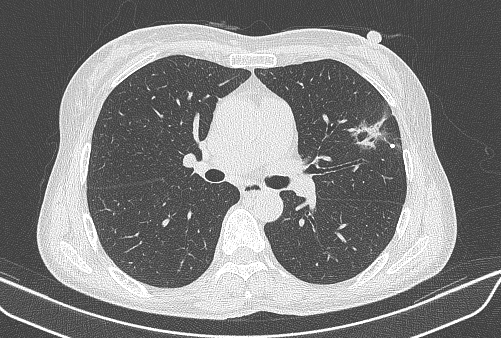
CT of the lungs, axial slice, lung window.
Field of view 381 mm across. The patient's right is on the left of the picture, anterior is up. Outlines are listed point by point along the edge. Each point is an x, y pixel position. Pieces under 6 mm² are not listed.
FINDINGS: There is a mass in the mid left lung, surrounded by aerated lung, measuring about 31 x 24 mm on this slice. Outline: 364,122 371,125 377,122 380,123 380,127 386,136 384,139 377,139 375,141 378,146 374,150 369,151 366,149 361,149 355,143 354,139 348,136 348,129 352,129 358,124.
IMPRESSION: Primary lung cancer should be considered.